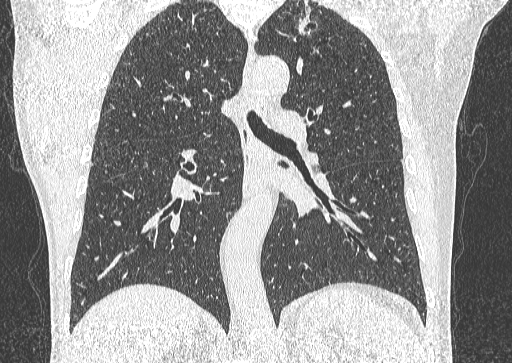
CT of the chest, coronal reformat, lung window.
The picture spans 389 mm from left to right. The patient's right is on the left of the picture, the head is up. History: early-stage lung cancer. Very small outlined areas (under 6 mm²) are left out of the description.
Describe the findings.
A nodule is seen in the upper left lung, surrounded by aerated lung; it measures about 27 x 19 mm here. This is the known early-stage lung cancer.